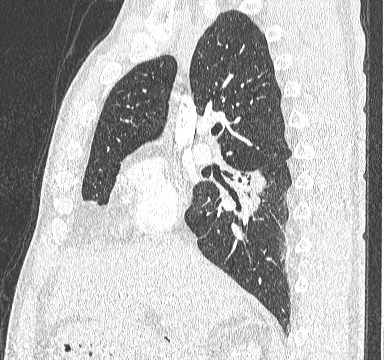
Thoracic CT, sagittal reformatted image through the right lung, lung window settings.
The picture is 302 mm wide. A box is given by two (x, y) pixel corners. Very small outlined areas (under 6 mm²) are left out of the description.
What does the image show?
Solid mass in the mid right lung, toward the back, about 37 x 28 mm in this plane. Suspicious for primary lung cancer.
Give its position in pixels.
It lies within (229, 173)-(269, 206).